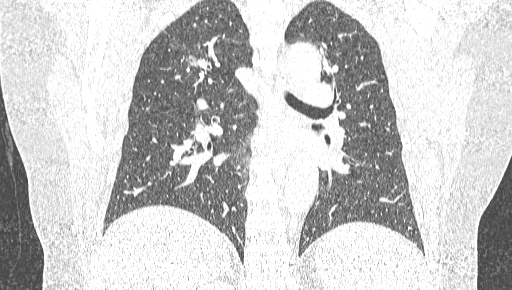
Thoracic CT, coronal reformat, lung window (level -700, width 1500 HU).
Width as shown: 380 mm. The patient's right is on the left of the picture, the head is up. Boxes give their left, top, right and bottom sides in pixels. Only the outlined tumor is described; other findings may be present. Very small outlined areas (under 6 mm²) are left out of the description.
FINDINGS: Nodule within the upper right lung, with aerated lung around it, about 9 by 8 mm in this plane. This plane passes near the tumor's edge. Location on the image: left=187, top=55, right=194, bottom=64.